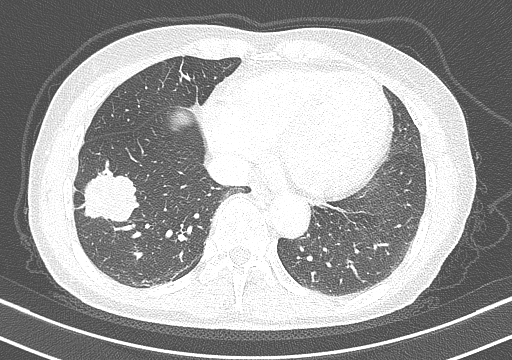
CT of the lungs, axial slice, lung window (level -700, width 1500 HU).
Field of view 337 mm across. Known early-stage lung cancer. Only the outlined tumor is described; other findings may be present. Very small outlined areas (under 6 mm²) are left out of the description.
Solid mass in the lower right lung, surrounded by aerated lung, about 3.9 x 3.6 cm in this plane. This is the known early-stage lung cancer.